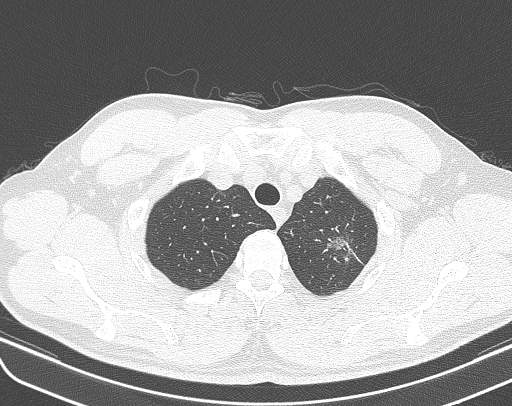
CT of the lungs, axial image, lung window.
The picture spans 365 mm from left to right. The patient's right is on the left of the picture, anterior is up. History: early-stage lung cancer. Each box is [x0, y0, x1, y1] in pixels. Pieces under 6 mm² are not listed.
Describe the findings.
Nodule in the upper left lung, surrounded by aerated lung, about 18 x 13 mm in this plane. In keeping with the known early-stage lung cancer.
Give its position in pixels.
Its bounding box is [327, 236, 351, 253].